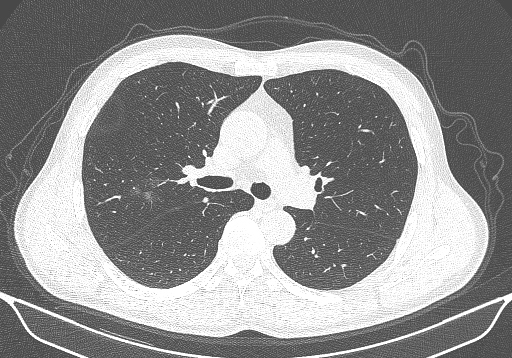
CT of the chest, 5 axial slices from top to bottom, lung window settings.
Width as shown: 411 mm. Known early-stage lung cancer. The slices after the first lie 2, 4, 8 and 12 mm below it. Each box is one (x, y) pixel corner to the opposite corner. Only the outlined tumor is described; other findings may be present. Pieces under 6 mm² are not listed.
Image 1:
There is a lesion within the mid right lung, with aerated lung around it, measuring about 2.9 x 2.0 cm on this slice.
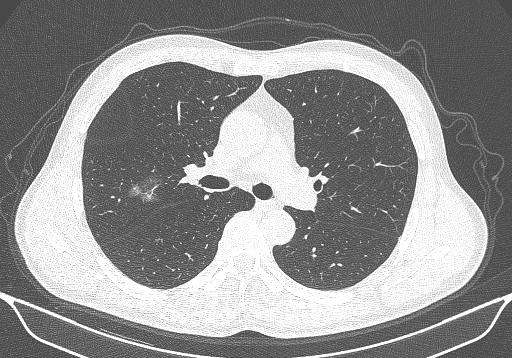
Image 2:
The mass measures about 3.2 x 2.3 cm here.
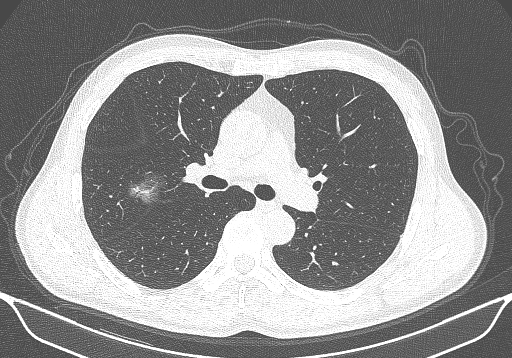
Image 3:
The mass measures about 3.2 x 2.3 cm here.
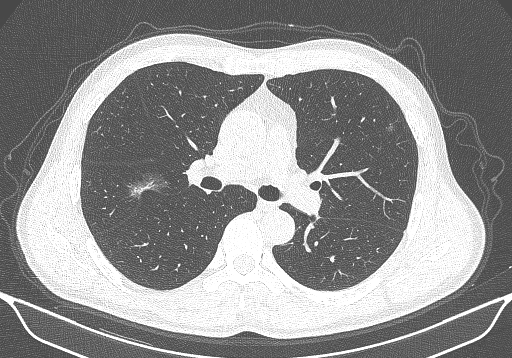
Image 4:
It measures about 33 by 23 mm on this slice.
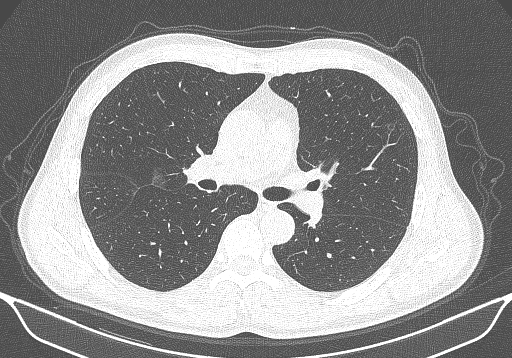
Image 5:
The outlined tumor is cut in two separate parts on this slice. The tumor lies in the mid right lung, surrounded by aerated lung. Part 1 measures about 10 by 7 mm. Part 2 measures about 4 by 4 mm. The tumor is larger on the slices above. Part 1. Position: (154, 172) to (160, 183). Part 2. Its bounding box is (134, 191) to (137, 195).
Conclusion: Mass measuring 32 x 23 mm on its widest slice and 16 mm from top to bottom, volume about 5 mL. This is the known early-stage lung cancer.